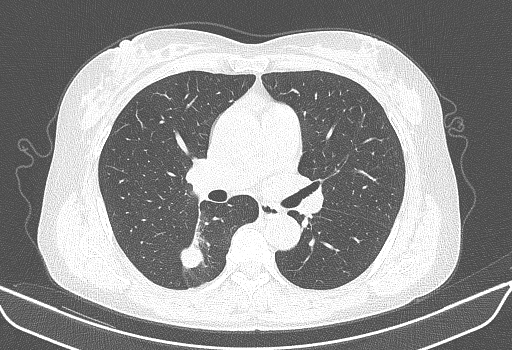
Chest CT, series of 4 axial images, cranial to caudal, lung window (level -700, width 1500 HU).
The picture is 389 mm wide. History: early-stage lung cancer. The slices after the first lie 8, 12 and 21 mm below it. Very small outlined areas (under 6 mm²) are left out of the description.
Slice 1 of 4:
There is a lesion within the mid right lung, toward the back, measuring about 2.8 x 2.1 cm on this slice. The tumor is larger on the slices below.
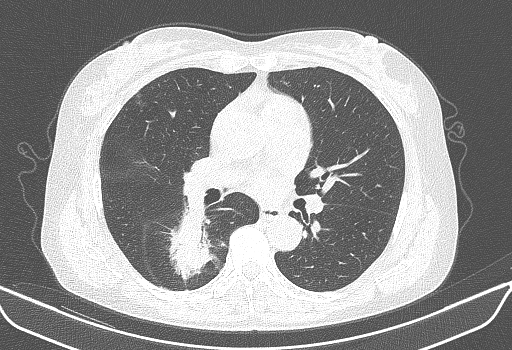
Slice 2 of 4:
At this level it is about 48 x 39 mm.
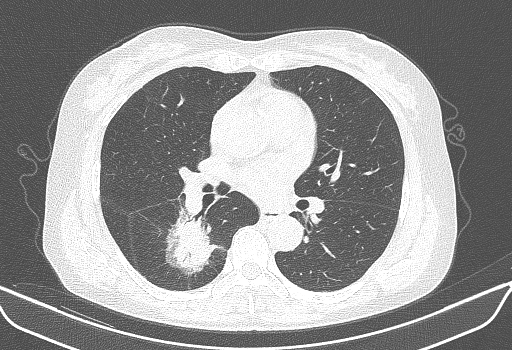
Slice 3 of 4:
It measures about 4.7 x 3.8 cm on this slice.
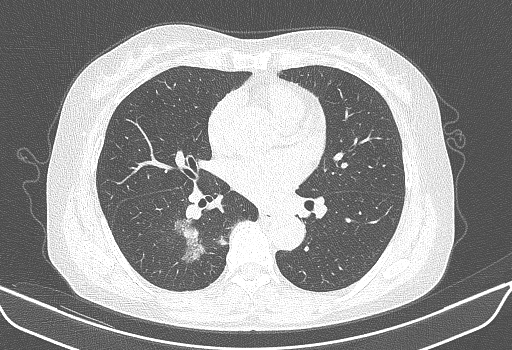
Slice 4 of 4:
It measures about 37 x 27 mm on this slice.
Conclusion: Solid mass measuring 47 x 38 mm on its widest slice and 32 mm from top to bottom, volume about 23 mL. This is the known early-stage lung cancer.